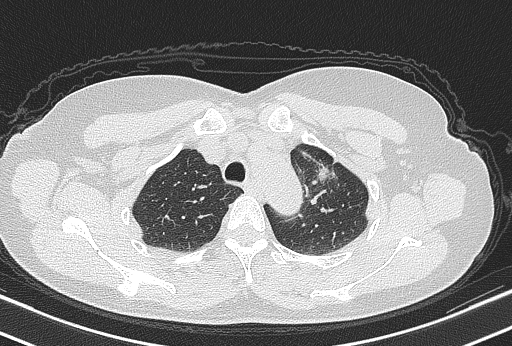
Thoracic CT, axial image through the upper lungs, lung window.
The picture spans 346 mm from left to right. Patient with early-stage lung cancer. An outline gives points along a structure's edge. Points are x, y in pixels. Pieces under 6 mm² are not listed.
- Findings: There is a solid nodule within the upper left lung, with aerated lung around it, measuring about 1.5 x 1.4 cm on this slice.
- Position: Its outline runs through (319, 166) (328, 167) (334, 173) (335, 179) (325, 183) (322, 183) (320, 180) (319, 182) (316, 182) (316, 175) (318, 173).
- Impression: In keeping with the known early-stage lung cancer.